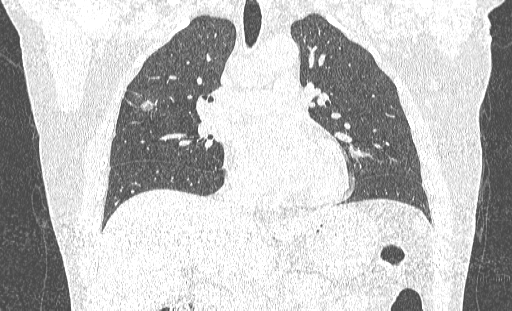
Thoracic CT, coronal reformat, lung window settings.
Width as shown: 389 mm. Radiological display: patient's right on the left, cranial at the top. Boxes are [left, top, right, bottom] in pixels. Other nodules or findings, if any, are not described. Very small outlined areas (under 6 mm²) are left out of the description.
Findings: Nodule within the mid right lung, with aerated lung around it, about 13 x 11 mm in this plane. This plane passes near the tumor's edge. Its bounding box is [140, 101, 155, 111].